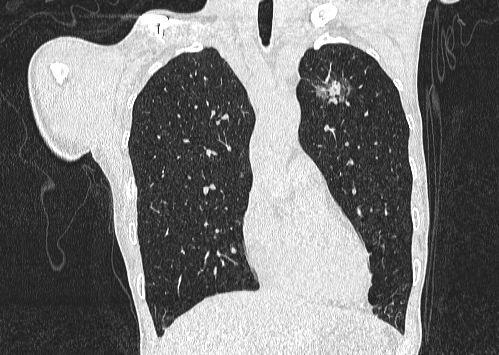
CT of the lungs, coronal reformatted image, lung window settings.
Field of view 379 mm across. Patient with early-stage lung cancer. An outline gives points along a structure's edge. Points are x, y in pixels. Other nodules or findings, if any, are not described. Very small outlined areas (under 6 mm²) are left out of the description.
On this image: Nodule within the upper left lung, with aerated lung around it, about 2.8 x 2.3 cm in this plane. Its edge follows 339,74 343,74 347,78 347,82 350,87 349,95 347,98 343,100 342,102 338,99 334,102 333,100 328,98 324,99 319,98 318,93 314,88 315,84 318,82 321,82 324,79 330,79 331,76 333,75.
IMPRESSION: In keeping with the known early-stage lung cancer.